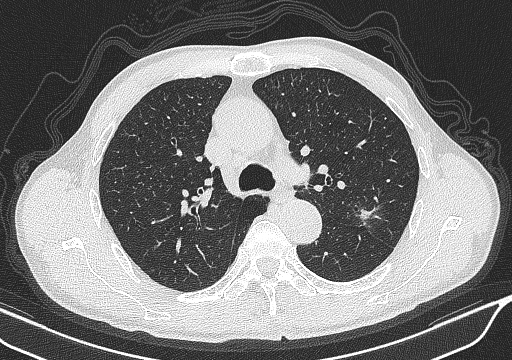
Chest CT, transverse slice, lung window settings.
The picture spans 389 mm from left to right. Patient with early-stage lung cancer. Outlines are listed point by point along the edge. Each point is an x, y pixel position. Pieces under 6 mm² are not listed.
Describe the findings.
This slice shows a lesion within the left lung, with aerated lung around it, about 28 by 18 mm. This is the known early-stage lung cancer.
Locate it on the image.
Its outline runs through 361,207 374,209 376,211 380,210 382,212 382,215 385,216 387,220 381,225 377,224 370,231 367,229 366,226 359,228 356,225 357,223 355,221 355,218 357,215 354,214 352,210 354,208.